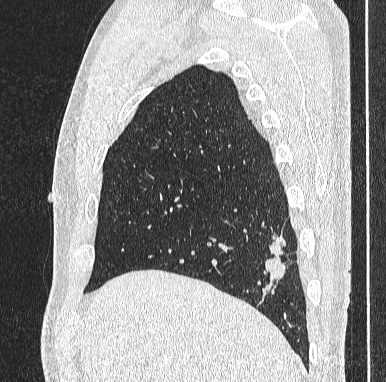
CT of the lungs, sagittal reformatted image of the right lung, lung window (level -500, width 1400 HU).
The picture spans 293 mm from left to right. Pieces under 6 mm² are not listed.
- Findings: This plane shows a solid mass within the lower right lung, with aerated lung around it, posteriorly, about 3.5 x 1.9 cm.
- Impression: Primary lung cancer should be considered.